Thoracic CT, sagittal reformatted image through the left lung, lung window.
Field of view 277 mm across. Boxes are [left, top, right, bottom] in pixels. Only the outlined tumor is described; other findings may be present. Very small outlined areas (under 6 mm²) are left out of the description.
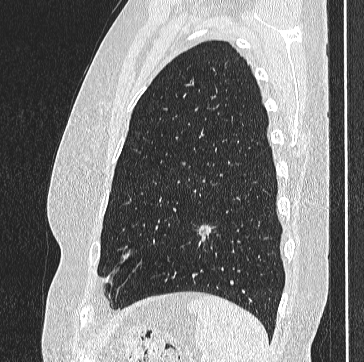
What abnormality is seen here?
A solid nodule is seen within the lower left lung, with aerated lung around it; it measures about 13 by 11 mm here. Suspicious for primary lung cancer.
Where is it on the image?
Position: [198, 225, 211, 237].